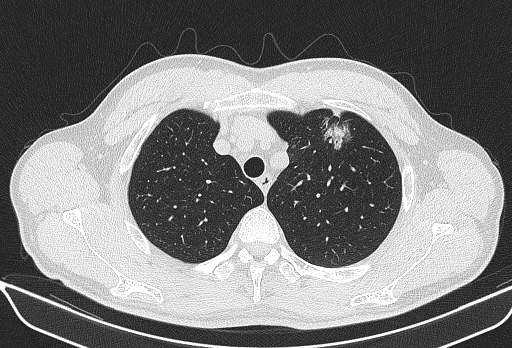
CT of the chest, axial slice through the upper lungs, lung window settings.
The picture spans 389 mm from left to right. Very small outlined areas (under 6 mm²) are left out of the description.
FINDINGS: This slice shows a nodule within the upper left lung, with aerated lung around it, anteriorly, about 26 x 23 mm.
Summary: Primary lung cancer should be considered.